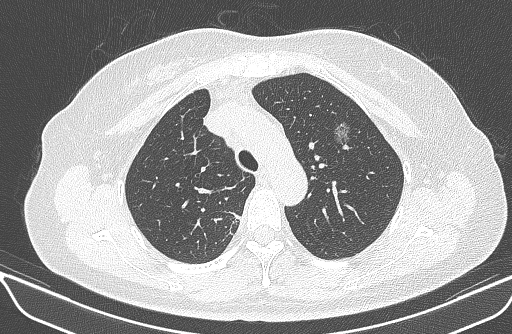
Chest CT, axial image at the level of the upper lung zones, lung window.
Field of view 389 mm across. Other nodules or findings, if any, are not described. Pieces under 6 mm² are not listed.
{"findings": "A nodule is seen in the upper left lung, surrounded by aerated lung; it measures about 18 x 15 mm here.", "impression": "Primary lung cancer should be considered."}